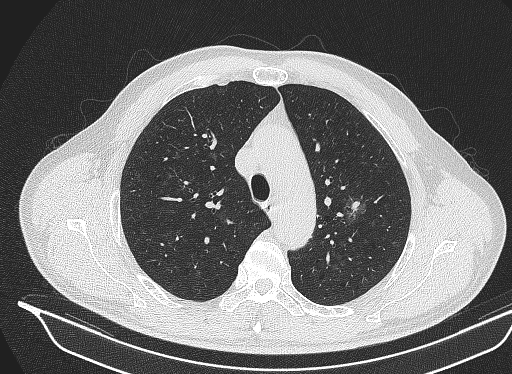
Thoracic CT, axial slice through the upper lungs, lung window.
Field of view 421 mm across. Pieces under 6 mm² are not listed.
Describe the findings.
This slice shows a nodule within the upper left lung, with aerated lung around it, about 2.3 x 2.1 cm. Primary lung cancer should be considered.